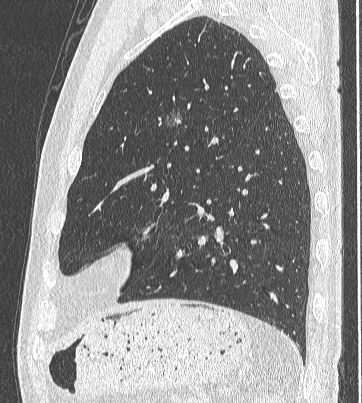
CT of the chest, sagittal reconstruction of the left lung, lung window (level -600, width 1600 HU).
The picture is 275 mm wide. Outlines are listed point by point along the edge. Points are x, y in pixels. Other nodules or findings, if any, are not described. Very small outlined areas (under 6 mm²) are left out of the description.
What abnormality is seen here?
A nodule is seen in the left lung, surrounded by aerated lung; it measures about 1.6 x 1.0 cm here. Concerning for primary lung cancer.
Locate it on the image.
Its outline runs through (173, 112) (179, 113) (181, 112) (182, 116) (179, 118) (175, 127) (168, 127) (167, 118) (169, 117) (172, 121).